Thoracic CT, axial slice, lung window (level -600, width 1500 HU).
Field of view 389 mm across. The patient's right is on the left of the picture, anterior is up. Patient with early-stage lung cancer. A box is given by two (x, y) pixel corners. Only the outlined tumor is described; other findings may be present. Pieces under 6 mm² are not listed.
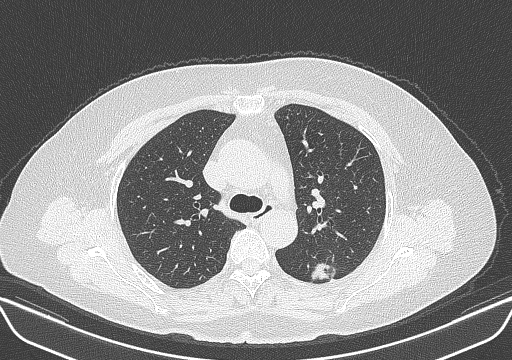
Description: There is a nodule within the upper left lung, toward the back, measuring about 20 x 15 mm on this slice. Position: (311, 262)-(336, 281).
Summary: This is the known early-stage lung cancer.